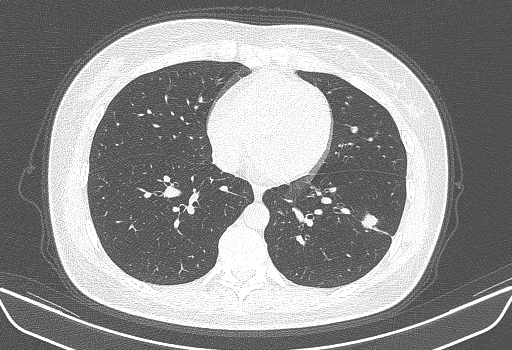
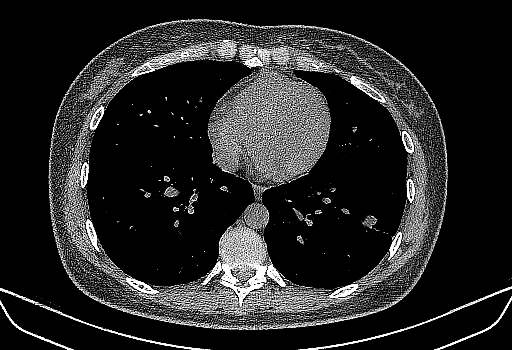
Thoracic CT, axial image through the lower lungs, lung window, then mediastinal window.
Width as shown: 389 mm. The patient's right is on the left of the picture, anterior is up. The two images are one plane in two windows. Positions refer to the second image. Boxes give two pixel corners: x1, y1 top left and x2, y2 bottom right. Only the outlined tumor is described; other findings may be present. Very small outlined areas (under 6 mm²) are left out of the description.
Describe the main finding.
Nodule within the lower left lung, with aerated lung around it, toward the back, about 1.4 x 1.2 cm in this plane. Suspicious for primary lung cancer.
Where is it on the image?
It lies within x1=360 y1=214 x2=377 y2=229.